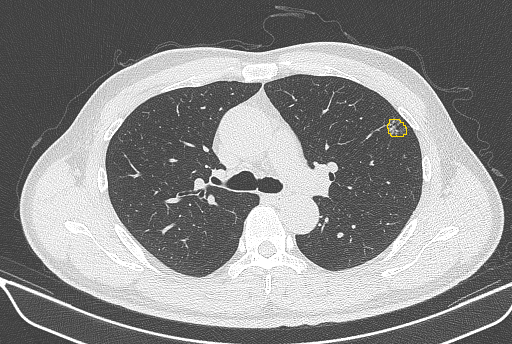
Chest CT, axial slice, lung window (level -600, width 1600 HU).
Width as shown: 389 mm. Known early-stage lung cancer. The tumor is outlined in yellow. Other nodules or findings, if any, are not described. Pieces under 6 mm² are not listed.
Description: A nodule is seen within the left lung, with aerated lung around it, anteriorly; it measures about 1.6 x 1.3 cm here.
Impression: This is the known early-stage lung cancer.